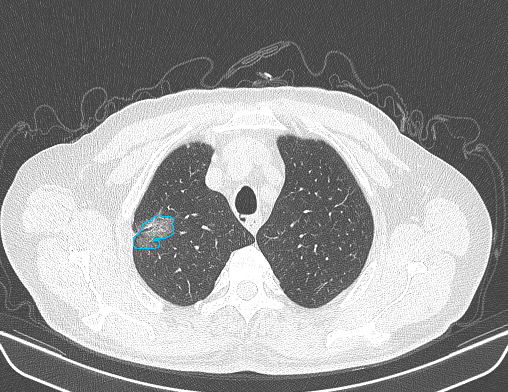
Chest CT, transverse slice through the upper lungs, lung window.
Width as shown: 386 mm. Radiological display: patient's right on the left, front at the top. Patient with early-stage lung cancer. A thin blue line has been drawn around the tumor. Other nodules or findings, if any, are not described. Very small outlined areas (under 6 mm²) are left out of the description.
There is a mass in the upper right lung, surrounded by aerated lung, measuring about 35 x 20 mm on this slice. In keeping with the known early-stage lung cancer.